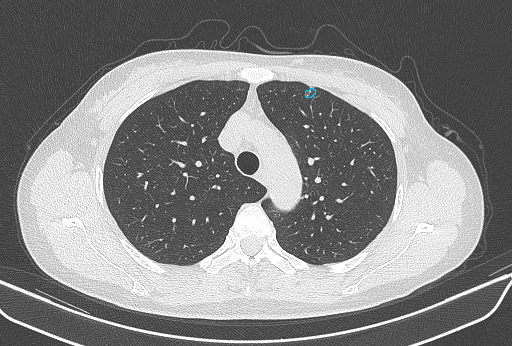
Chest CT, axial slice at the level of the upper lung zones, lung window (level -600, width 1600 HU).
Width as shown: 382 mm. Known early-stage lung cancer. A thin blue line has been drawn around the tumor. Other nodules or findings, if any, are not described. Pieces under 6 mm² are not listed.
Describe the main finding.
Nodule within the upper left lung, toward the front, about 7 by 5 mm in this plane. In keeping with the known early-stage lung cancer.